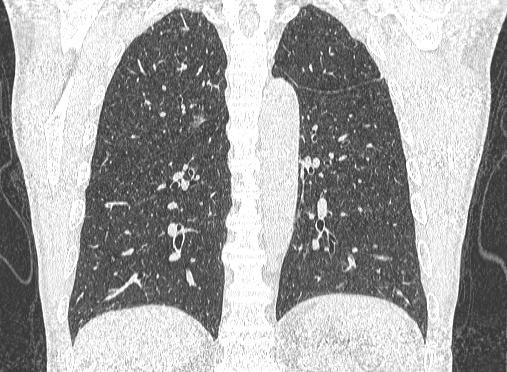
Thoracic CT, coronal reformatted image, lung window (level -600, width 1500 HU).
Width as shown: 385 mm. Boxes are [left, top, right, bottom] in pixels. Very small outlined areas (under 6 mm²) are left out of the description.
This plane shows a nodule within the right lung, with aerated lung around it, about 16 x 10 mm. It lies within [191, 111, 205, 129]. Concerning for primary lung cancer.